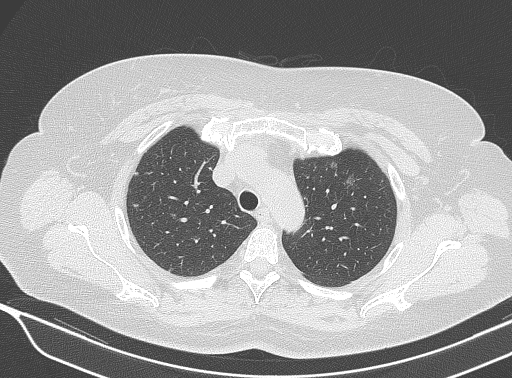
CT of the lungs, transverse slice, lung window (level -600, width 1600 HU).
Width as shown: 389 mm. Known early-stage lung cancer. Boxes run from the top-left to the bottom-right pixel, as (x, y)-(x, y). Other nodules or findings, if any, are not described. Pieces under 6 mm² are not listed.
On this image: A nodule is seen in the upper left lung, surrounded by aerated lung; it measures about 14 by 11 mm here. Its bounding box is (344, 176)-(359, 190).
IMPRESSION: This is the known early-stage lung cancer.